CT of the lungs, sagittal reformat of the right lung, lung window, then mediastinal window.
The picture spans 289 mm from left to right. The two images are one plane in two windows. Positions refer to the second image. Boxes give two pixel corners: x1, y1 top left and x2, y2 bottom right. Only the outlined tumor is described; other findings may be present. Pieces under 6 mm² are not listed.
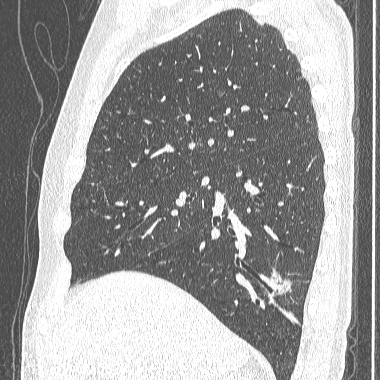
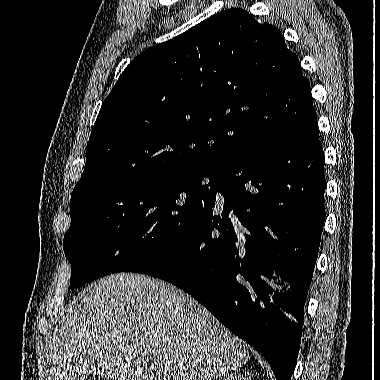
FINDINGS: Nodule within the lower right lung, with aerated lung around it, posteriorly, about 21 by 18 mm in this plane. Location on the image: x1=267 y1=272 x2=290 y2=295.
Impression: Concerning for primary lung cancer.